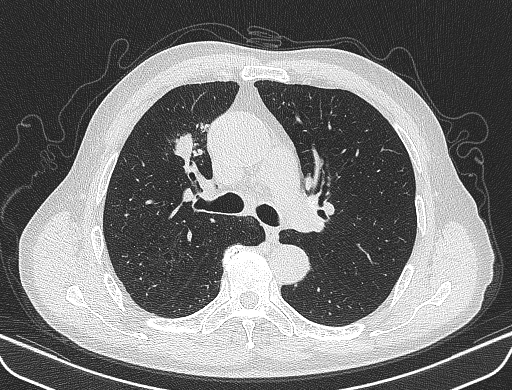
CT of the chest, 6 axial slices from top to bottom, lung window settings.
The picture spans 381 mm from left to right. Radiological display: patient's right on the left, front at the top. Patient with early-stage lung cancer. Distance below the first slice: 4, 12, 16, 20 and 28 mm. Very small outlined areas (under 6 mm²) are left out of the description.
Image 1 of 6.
Lesion within the mid right lung, with aerated lung around it, toward the front, about 22 by 20 mm in this plane. This slice lies near the upper end of the tumor.
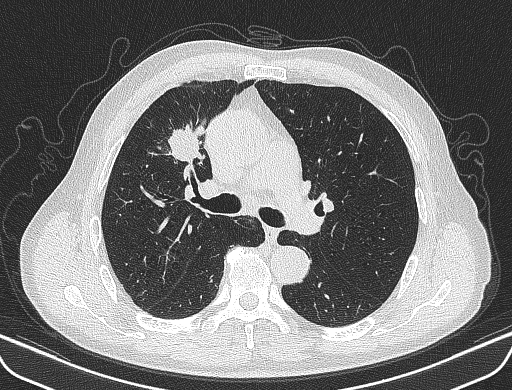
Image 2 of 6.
A solid lesion is seen within the mid right lung, anteriorly; it measures about 29 by 28 mm here.
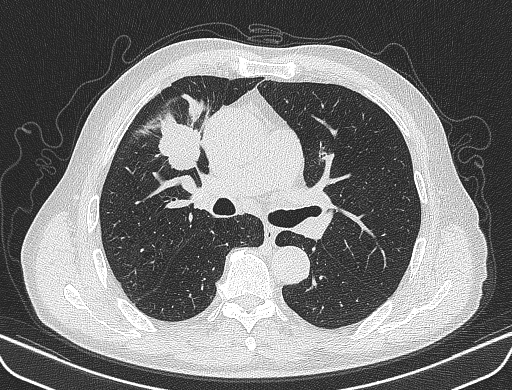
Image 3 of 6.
It measures about 40 x 33 mm on this slice.
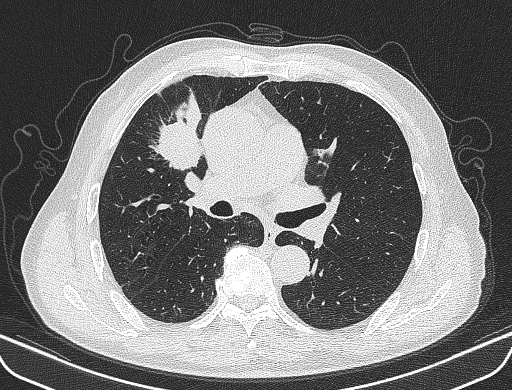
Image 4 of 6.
It measures about 41 by 35 mm on this slice.
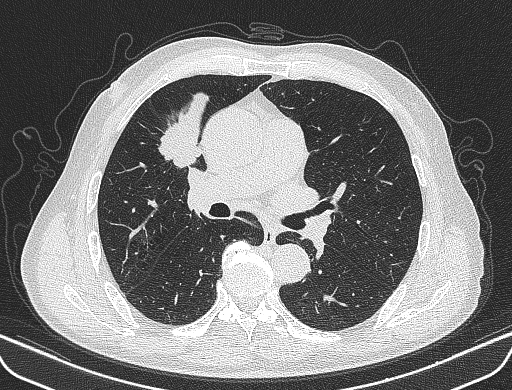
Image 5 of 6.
At this level it is about 41 by 31 mm.
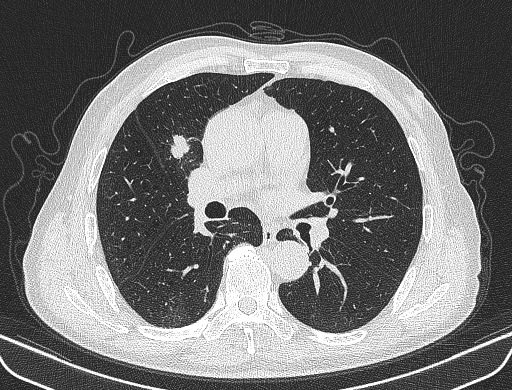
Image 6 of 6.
A lesion is seen in the mid right lung, surrounded by aerated lung, anteriorly; it measures about 25 x 18 mm here. The tumor is larger on the slices above.
IMPRESSION: The solid mass measures 41 x 35 mm at its widest and spans 35 mm craniocaudally. In keeping with the known early-stage lung cancer.